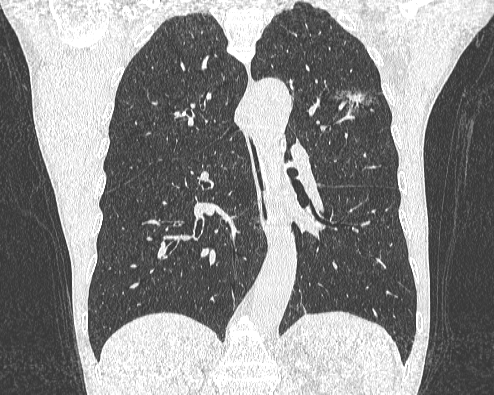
CT of the chest, coronal reconstruction, lung window.
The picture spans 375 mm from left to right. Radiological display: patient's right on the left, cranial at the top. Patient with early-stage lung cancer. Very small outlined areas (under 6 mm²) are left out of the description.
- Findings: Mass in the upper left lung, surrounded by aerated lung, about 33 by 27 mm in this plane.
- Impression: In keeping with the known early-stage lung cancer.